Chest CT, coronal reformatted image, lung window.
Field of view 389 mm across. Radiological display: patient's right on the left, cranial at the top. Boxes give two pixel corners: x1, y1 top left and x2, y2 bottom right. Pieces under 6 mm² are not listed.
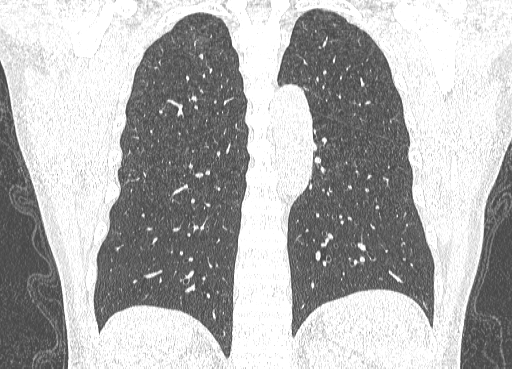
Description: Nodule in the upper right lung, surrounded by aerated lung, about 12 by 8 mm in this plane. Only the margin of the tumor lies in this plane. Position: x1=193 y1=36 x2=206 y2=46.